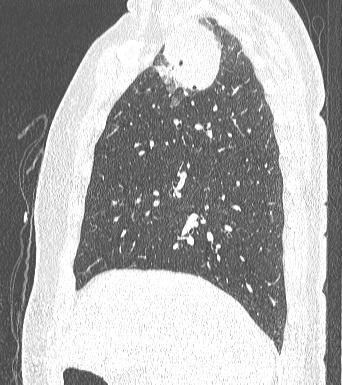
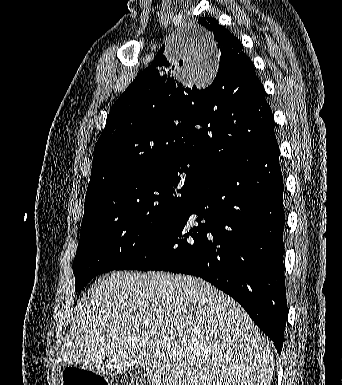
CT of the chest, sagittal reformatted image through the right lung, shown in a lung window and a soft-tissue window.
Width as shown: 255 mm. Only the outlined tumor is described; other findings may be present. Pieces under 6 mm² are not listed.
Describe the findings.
There is a solid mass in the upper right lung, measuring about 57 x 45 mm on this plane. Suspicious for primary lung cancer.
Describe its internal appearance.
It has a median density of about 35 HU.